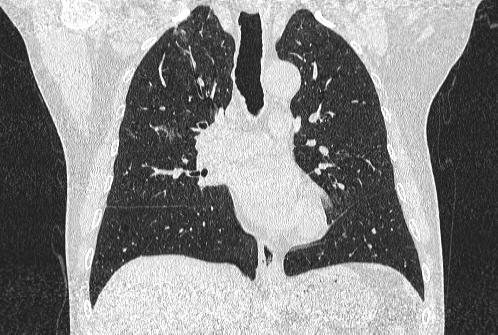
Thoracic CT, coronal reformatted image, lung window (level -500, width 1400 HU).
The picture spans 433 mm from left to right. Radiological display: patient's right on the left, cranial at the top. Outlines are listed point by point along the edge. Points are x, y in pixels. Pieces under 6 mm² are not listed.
On this image: A nodule is seen in the upper right lung; it measures about 19 x 10 mm here. Only the margin of the tumor lies in this plane. Its outline runs through (178, 25) (181, 26) (183, 30) (185, 30) (185, 34) (187, 37) (189, 35) (188, 42) (185, 42) (184, 44) (183, 44) (183, 36) (174, 34) (173, 28) (174, 26).